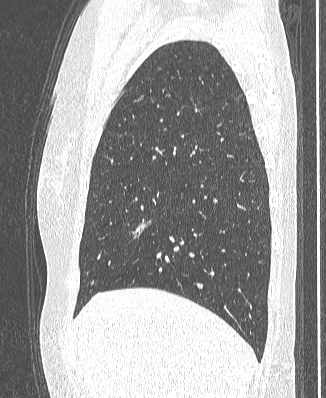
Thoracic CT, sagittal reformatted image through the right lung, lung window settings.
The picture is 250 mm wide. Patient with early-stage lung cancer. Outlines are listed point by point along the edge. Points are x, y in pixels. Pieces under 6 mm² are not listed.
FINDINGS: A nodule is seen within the lower right lung, with aerated lung around it; it measures about 21 x 10 mm here. Its outline runs through 142,218 150,218 151,225 149,228 144,228 141,231 139,238 133,238 131,231 139,224.
Conclusion: This is the known early-stage lung cancer.